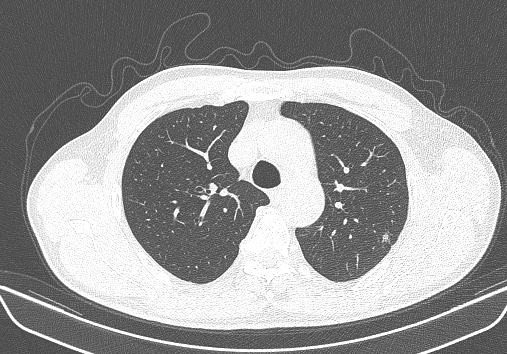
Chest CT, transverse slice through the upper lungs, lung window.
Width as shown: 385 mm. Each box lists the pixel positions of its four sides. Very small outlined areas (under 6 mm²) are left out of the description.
A nodule is seen within the upper left lung, with aerated lung around it, toward the back; it measures about 9 by 8 mm here. Position: left=382, top=233, right=391, bottom=243. Primary lung cancer should be considered.